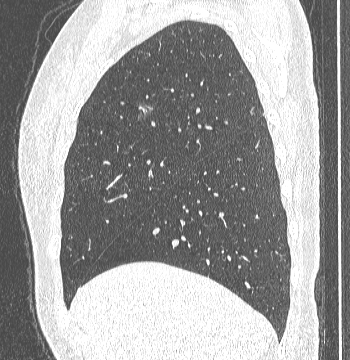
Chest CT, sagittal reformatted image of the right lung, lung window (level -700, width 1500 HU).
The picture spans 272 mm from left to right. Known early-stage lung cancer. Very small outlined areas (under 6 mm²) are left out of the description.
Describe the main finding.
Nodule in the right lung, surrounded by aerated lung, about 17 x 14 mm in this plane. In keeping with the known early-stage lung cancer.